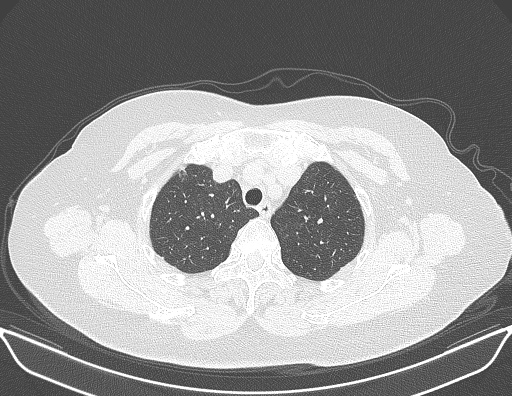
CT of the chest, transverse slice at the level of the upper lung zones, lung window (level -650, width 1500 HU).
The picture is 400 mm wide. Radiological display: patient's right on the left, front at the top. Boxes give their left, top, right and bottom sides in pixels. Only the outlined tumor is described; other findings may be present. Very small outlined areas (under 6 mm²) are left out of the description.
On this image: A nodule is seen in the upper right lung, toward the front; it measures about 10 by 9 mm here. Position: left=178, top=169, right=188, bottom=181.
Conclusion: Concerning for primary lung cancer.